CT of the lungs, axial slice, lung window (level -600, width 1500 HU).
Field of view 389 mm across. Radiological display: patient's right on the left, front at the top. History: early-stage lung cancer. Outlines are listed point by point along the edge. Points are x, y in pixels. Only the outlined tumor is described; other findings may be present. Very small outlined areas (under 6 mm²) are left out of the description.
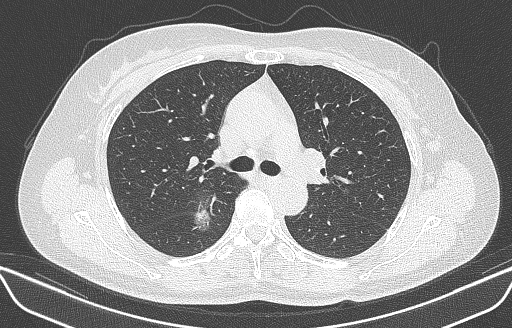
FINDINGS: A nodule is seen within the right lung, with aerated lung around it, toward the back; it measures about 18 by 15 mm here. Outline: 204,209 207,210 208,215 211,219 209,221 208,228 202,231 196,229 193,223 194,221 193,216 200,210.
Impression: In keeping with the known early-stage lung cancer.